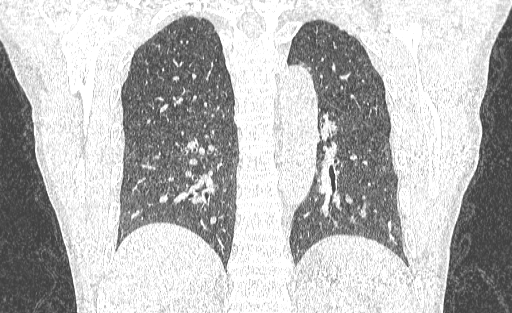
Thoracic CT, coronal reformatted image, lung window.
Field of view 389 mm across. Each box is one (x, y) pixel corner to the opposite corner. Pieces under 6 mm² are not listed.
FINDINGS: This plane shows a nodule in the lower left lung, surrounded by aerated lung, about 9 by 8 mm. Its bounding box is (374, 165) to (384, 175).
Impression: Primary lung cancer should be considered.